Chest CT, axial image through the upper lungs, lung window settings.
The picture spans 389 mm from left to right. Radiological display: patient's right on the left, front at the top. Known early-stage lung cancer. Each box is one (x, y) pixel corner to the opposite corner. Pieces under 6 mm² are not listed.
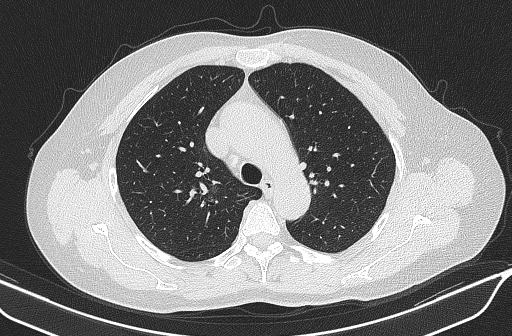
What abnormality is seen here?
A nodule is seen in the upper right lung; it measures about 12 by 9 mm here. This slice lies near the upper end of the tumor.
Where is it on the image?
Its bounding box is (208, 189) to (219, 204).